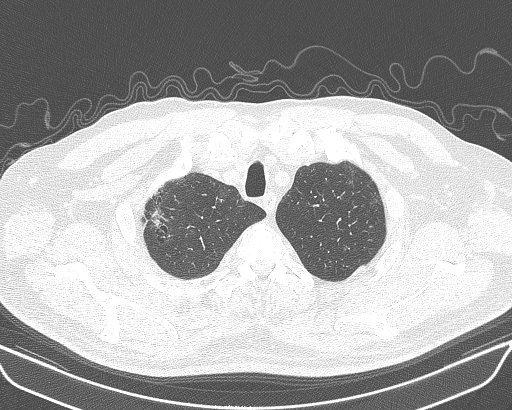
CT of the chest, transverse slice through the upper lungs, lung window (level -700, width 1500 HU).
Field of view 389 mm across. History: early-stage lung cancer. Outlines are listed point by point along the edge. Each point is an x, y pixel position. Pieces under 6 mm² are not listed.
{"findings": "Nodule in the upper right lung, surrounded by aerated lung, about 18 by 13 mm in this plane.", "position": "155,207 160,209 166,217 165,220 166,225 163,229 162,228 158,229 153,225 150,220 150,212.", "impression": "This is the known early-stage lung cancer."}